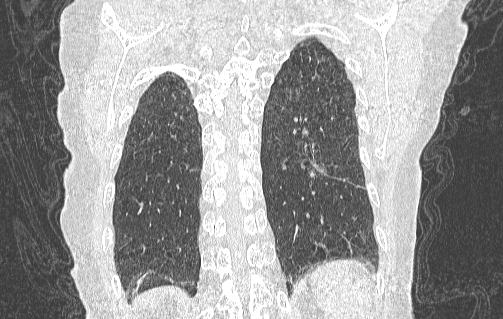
Thoracic CT, coronal reconstruction, lung window.
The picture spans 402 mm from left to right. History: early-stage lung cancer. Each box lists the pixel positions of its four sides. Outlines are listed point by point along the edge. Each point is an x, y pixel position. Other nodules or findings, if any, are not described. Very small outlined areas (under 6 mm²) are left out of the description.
Two separate areas of tumor are outlined on this plane. The tumor lies in the left lung, surrounded by aerated lung. Part 1 measures about 6 x 6 mm. Part 2 measures about 6 x 3 mm. Only the margin of the tumor lies in this plane. Part 1. Its outline runs through (313, 163) (317, 163) (317, 168) (316, 167) (313, 168). Part 2. It lies within left=319, top=165, right=322, bottom=171.